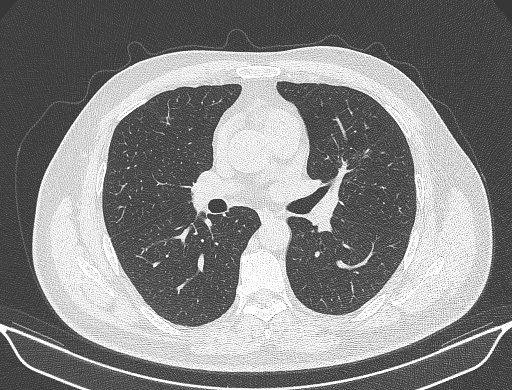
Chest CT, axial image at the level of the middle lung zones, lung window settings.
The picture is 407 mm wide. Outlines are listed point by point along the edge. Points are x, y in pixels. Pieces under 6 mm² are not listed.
This slice shows a nodule in the mid left lung, surrounded by aerated lung, about 21 by 12 mm. Its edge follows (364, 148) (368, 149) (368, 153) (366, 156) (362, 157) (363, 161) (361, 163) (361, 165) (358, 169) (351, 168) (350, 164) (352, 162) (351, 158) (353, 156) (353, 153) (357, 151) (361, 151). Primary lung cancer should be considered.